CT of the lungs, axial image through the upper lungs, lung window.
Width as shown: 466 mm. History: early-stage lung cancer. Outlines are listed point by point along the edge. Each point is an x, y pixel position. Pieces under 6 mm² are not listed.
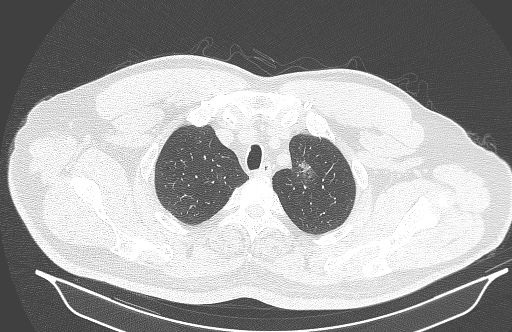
This slice shows a nodule in the upper left lung, surrounded by aerated lung, about 2.5 x 2.1 cm. Outline: (303, 160) (310, 164) (312, 168) (315, 169) (315, 173) (314, 174) (315, 182) (312, 185) (309, 184) (306, 185) (303, 182) (298, 181) (297, 177) (293, 172) (294, 169) (298, 167) (297, 166) (298, 163). In keeping with the known early-stage lung cancer.